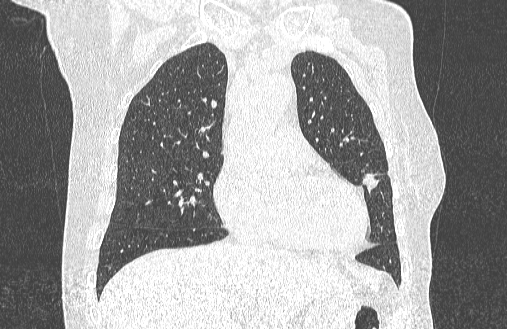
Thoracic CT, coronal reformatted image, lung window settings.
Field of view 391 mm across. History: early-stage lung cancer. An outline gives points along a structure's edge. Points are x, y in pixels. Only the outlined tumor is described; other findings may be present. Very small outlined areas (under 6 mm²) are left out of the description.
A solid nodule is seen within the left lung, with aerated lung around it; it measures about 1.6 x 1.3 cm here. Outline: 368,171 370,172 373,171 374,176 379,179 373,190 368,190 366,186 363,186 363,179. This is the known early-stage lung cancer.